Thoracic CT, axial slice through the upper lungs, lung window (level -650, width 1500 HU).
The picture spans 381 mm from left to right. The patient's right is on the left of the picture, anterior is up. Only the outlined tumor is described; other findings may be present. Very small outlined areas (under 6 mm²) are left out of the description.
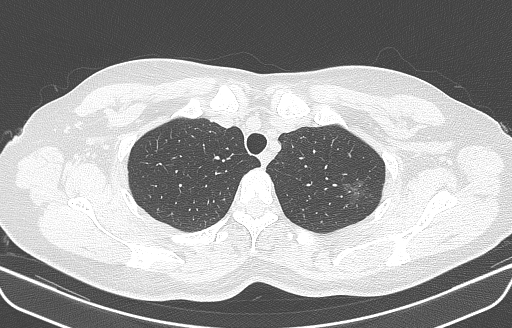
{"findings": "A nodule is seen within the upper left lung, with aerated lung around it; it measures about 2.2 x 1.7 cm here.", "impression": "Suspicious for primary lung cancer."}